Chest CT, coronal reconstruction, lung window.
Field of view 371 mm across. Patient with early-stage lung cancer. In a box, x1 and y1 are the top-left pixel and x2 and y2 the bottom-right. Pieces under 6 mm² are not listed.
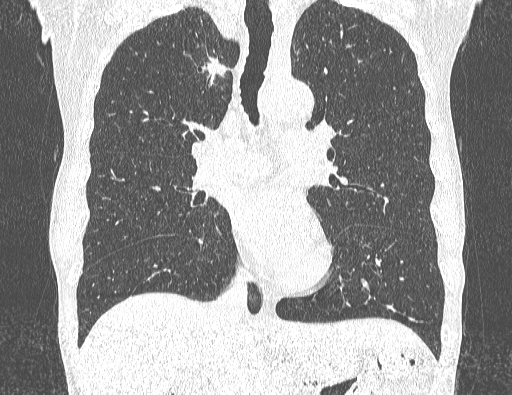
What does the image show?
Nodule within the upper right lung, about 18 x 14 mm in this plane. This plane passes near the tumor's edge.
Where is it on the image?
It lies within x1=202 y1=57 x2=225 y2=76.